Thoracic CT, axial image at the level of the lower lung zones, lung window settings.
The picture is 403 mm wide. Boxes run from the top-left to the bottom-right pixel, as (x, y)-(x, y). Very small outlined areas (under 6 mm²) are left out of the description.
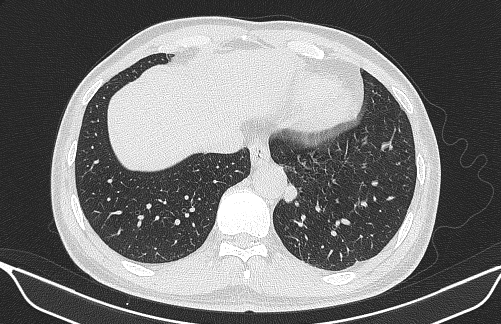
{"findings": "A solid nodule is seen within the lower left lung; it measures about 17 x 12 mm here.", "position": "Its bounding box is (282, 183)-(297, 203).", "impression": "Primary lung cancer should be considered."}